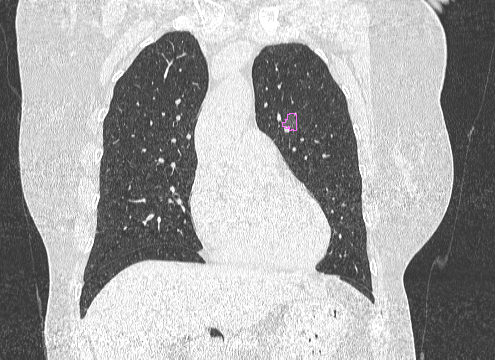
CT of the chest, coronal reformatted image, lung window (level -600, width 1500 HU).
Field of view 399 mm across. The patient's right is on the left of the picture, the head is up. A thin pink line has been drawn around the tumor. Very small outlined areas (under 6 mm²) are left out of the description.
- Findings: A nodule is seen within the mid left lung, with aerated lung around it; it measures about 14 x 12 mm here. Only the margin of the tumor lies in this plane.